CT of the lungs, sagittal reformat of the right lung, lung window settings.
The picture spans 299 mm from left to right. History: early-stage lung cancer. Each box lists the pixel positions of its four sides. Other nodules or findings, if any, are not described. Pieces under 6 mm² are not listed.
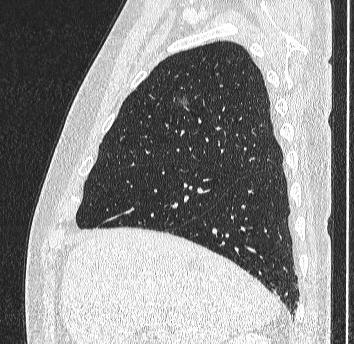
- Findings: There is a nodule within the right lung, with aerated lung around it, measuring about 9 x 7 mm on this plane. This plane passes near the tumor's edge.
- Position: left=178, top=97, right=187, bottom=103.